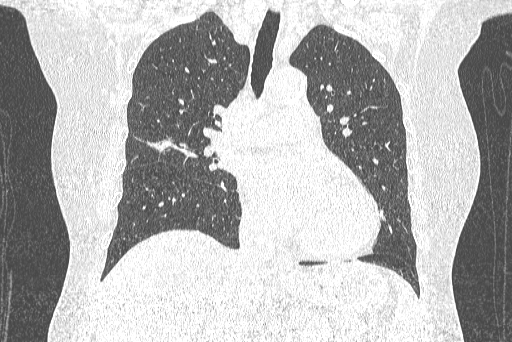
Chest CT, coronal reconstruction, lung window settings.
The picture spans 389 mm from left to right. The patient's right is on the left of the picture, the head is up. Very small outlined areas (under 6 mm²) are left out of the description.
FINDINGS: Solid nodule in the mid right lung, surrounded by aerated lung, about 21 by 14 mm in this plane.
IMPRESSION: Concerning for primary lung cancer.